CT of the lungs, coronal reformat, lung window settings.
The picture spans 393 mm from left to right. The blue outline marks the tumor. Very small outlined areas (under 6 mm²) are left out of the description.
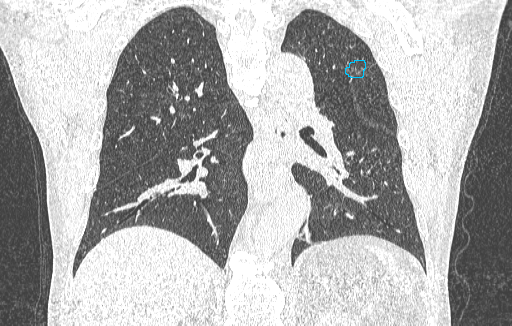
Description: There is a nodule within the upper left lung, with aerated lung around it, measuring about 16 x 13 mm on this plane.
Conclusion: Concerning for primary lung cancer.